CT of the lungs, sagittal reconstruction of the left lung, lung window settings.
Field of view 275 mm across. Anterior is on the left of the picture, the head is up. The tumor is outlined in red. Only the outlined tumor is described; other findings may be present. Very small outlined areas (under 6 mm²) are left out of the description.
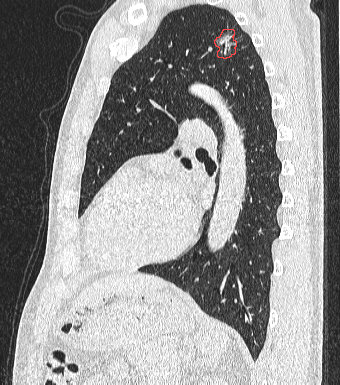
{"findings": "A nodule is seen in the upper left lung, surrounded by aerated lung; it measures about 24 by 18 mm here.", "impression": "Primary lung cancer should be considered."}